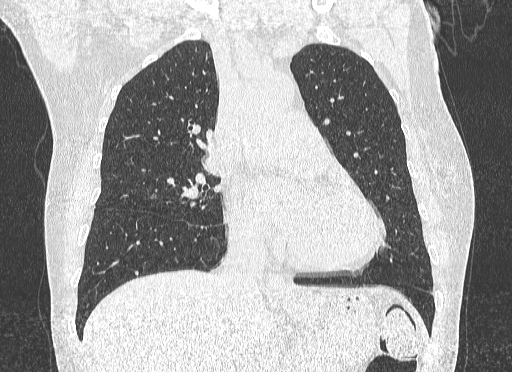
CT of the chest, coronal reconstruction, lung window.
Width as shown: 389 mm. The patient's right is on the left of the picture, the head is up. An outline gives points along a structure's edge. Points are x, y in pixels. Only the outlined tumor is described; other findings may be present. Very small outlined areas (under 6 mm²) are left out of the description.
There is a nodule in the right lung, surrounded by aerated lung, measuring about 7 x 6 mm on this plane. This plane passes near the tumor's edge. Its edge follows 152,193 155,193 156,195 155,199 149,199 149,195 151,196.